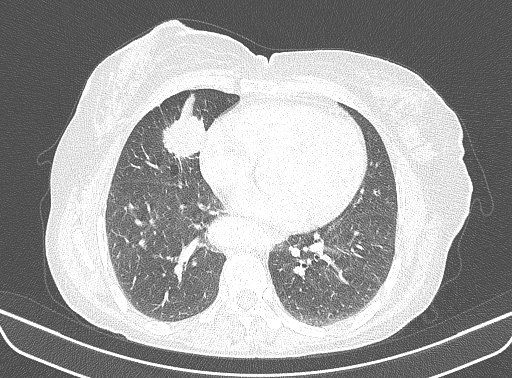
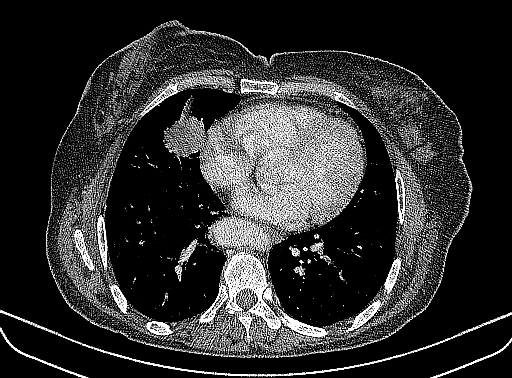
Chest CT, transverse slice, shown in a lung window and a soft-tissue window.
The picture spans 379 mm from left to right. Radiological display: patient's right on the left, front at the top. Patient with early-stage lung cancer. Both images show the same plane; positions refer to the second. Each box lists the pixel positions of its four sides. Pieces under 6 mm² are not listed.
- Findings: There is a solid mass within the right lung, toward the front, measuring about 36 x 32 mm on this slice.
- Appearance: It has a median CT number of about 35 HU.
- Position: left=162, top=111, right=205, bottom=159.
- Impression: This is the known early-stage lung cancer.